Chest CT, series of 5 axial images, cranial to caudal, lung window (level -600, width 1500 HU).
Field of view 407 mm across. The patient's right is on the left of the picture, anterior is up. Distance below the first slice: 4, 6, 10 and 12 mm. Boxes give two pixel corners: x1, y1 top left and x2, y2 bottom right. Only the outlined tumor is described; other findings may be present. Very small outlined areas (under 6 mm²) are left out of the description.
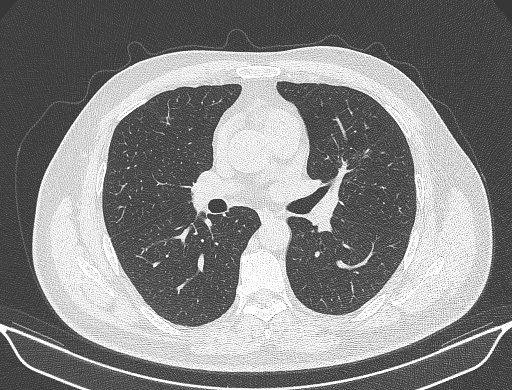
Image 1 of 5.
Nodule in the mid left lung, surrounded by aerated lung, about 21 by 12 mm in this plane. It lies within x1=350 y1=148 x2=368 y2=169.
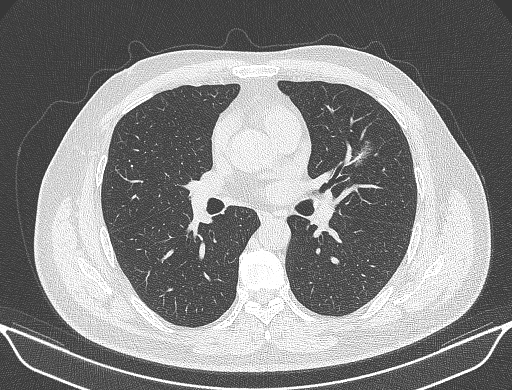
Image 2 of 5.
At this level it is about 26 x 20 mm. Position: x1=347 y1=141 x2=374 y2=169.
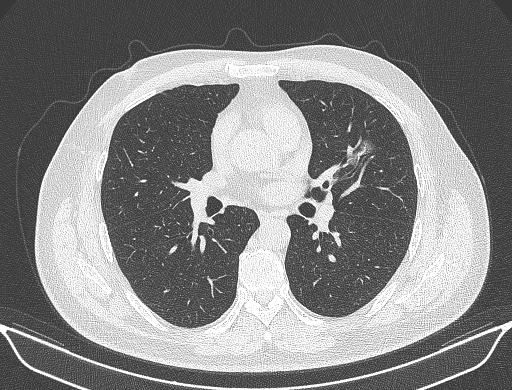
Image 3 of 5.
The nodule measures about 27 x 20 mm here. It lies within x1=346 y1=140 x2=375 y2=166.
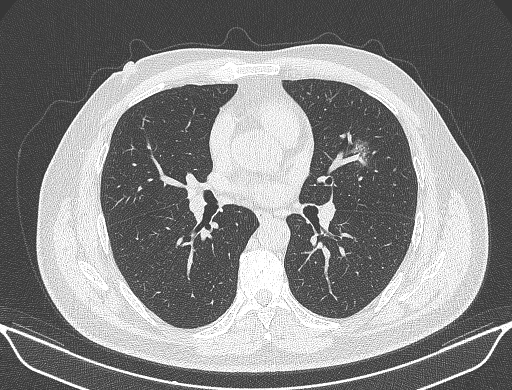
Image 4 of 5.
The nodule measures about 2.2 x 1.8 cm here. Location on the image: x1=349 y1=139 x2=371 y2=165.
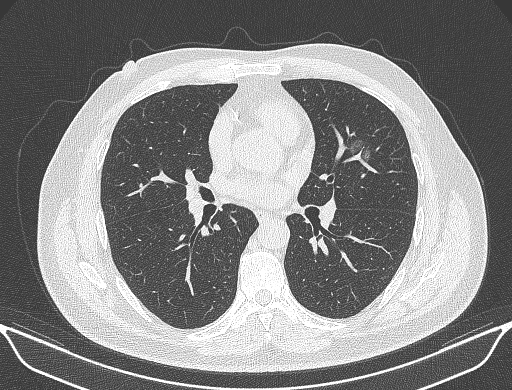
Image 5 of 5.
It measures about 22 by 17 mm on this slice. Its bounding box is x1=348 y1=140 x2=371 y2=164.
Conclusion: The nodule measures 27 by 20 mm at its widest and spans 19 mm craniocaudally. Primary lung cancer should be considered.